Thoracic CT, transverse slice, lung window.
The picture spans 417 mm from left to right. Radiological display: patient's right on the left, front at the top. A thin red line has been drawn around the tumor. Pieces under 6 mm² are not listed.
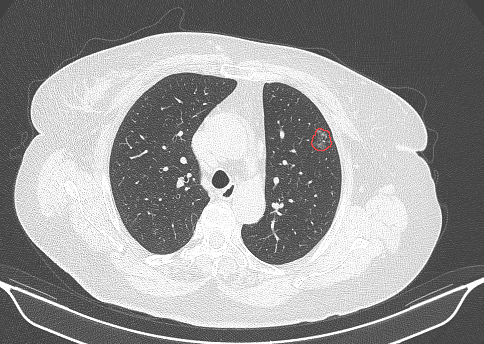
This slice shows a nodule within the upper left lung, with aerated lung around it, about 18 by 16 mm. Primary lung cancer should be considered.